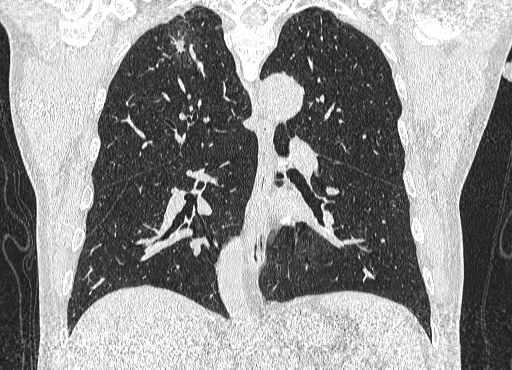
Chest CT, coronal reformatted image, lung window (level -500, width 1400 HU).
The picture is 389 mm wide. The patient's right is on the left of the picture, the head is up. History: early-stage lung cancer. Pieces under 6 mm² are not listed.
Description: Mass in the upper right lung, surrounded by aerated lung, about 39 x 33 mm in this plane.
Impression: This is the known early-stage lung cancer.